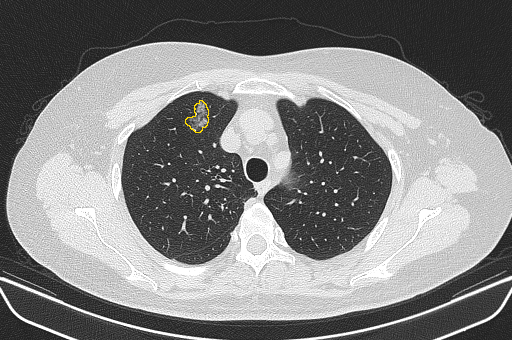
Chest CT, transverse slice at the level of the upper lung zones, lung window.
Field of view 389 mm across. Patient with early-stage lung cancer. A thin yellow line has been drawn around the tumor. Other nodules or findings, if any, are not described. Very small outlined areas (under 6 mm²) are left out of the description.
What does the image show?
A nodule is seen in the upper right lung, surrounded by aerated lung, anteriorly; it measures about 2.4 x 1.7 cm here. This is the known early-stage lung cancer.